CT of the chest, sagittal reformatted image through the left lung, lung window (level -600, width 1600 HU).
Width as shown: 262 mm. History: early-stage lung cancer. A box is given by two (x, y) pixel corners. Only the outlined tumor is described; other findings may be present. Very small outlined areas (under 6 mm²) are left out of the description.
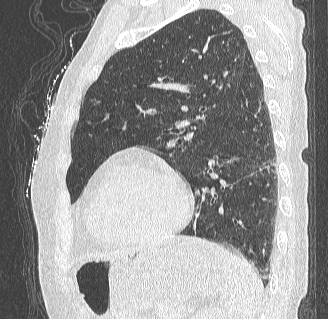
- Findings: The outlined tumor is cut in two separate parts on this plane. The tumor lies within the left lung, with aerated lung around it, toward the back. Part 1 measures about 6 by 5 mm. Part 2 measures about 6 by 3 mm. This plane passes near the tumor's edge.
- Position: Part 1. Its bounding box is (262, 165)-(267, 171). Part 2. Position: (251, 170)-(254, 176).